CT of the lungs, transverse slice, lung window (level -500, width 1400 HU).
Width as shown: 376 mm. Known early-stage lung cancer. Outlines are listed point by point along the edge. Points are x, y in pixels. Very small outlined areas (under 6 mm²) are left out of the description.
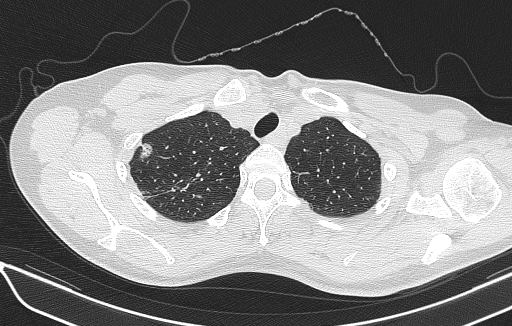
- Findings: A nodule is seen in the upper right lung; it measures about 12 by 11 mm here.
- Position: Its outline runs through 143,143 149,144 153,148 152,154 147,157 142,157 139,154.
- Impression: This is the known early-stage lung cancer.